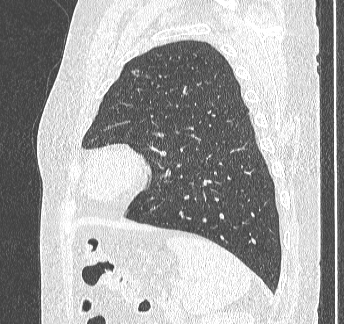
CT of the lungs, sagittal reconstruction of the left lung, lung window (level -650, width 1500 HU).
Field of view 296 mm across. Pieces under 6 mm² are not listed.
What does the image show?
Nodule in the upper left lung, surrounded by aerated lung, about 18 x 12 mm in this plane. Suspicious for primary lung cancer.